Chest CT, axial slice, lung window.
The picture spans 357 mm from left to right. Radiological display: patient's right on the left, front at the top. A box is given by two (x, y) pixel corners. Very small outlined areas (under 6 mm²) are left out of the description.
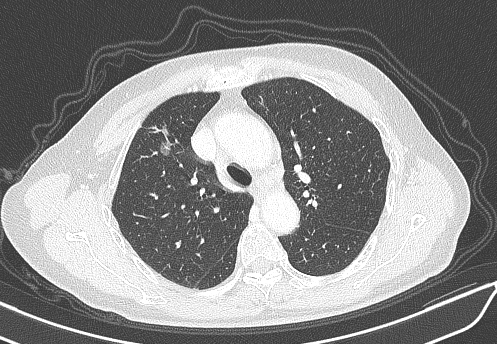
Description: Lesion within the right lung, with aerated lung around it, toward the front, about 26 x 20 mm in this plane. Its bounding box is (150, 125)-(174, 156).
IMPRESSION: Primary lung cancer should be considered.